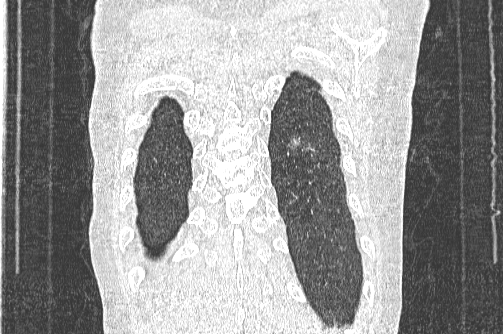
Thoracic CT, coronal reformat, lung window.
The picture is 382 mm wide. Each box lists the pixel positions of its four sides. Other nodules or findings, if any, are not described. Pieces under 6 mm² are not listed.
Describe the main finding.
There is a nodule in the mid left lung, surrounded by aerated lung, measuring about 1.3 x 1.0 cm on this plane. Suspicious for primary lung cancer.
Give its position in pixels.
Location on the image: left=288, top=136, right=303, bottom=148.